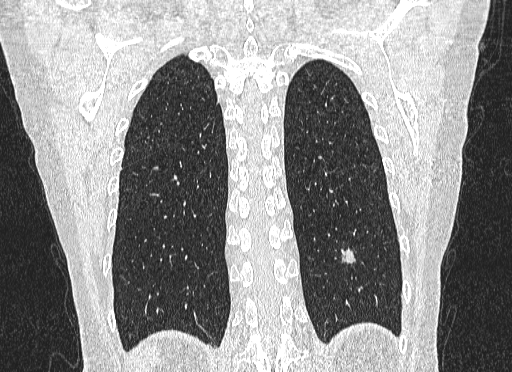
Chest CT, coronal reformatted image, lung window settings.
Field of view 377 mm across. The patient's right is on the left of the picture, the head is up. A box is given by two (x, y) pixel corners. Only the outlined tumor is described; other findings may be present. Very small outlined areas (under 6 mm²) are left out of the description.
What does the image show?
Solid nodule within the lower left lung, with aerated lung around it, about 1.5 x 1.2 cm in this plane. Suspicious for primary lung cancer.
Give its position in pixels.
Its bounding box is (341, 247)-(354, 264).